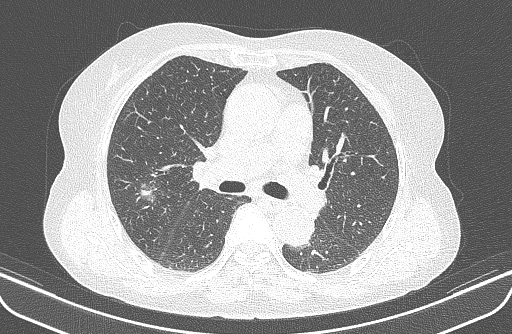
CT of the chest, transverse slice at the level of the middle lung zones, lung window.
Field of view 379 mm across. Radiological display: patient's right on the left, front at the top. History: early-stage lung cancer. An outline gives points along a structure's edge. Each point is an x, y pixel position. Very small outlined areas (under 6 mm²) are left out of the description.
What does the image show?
This slice shows a nodule within the mid right lung, with aerated lung around it, about 14 by 12 mm. The tumor is larger on the slices below.
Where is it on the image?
Outline: 142,184 146,186 148,185 151,186 153,188 152,194 153,197 151,199 149,199 144,195 142,197 138,195 138,187.